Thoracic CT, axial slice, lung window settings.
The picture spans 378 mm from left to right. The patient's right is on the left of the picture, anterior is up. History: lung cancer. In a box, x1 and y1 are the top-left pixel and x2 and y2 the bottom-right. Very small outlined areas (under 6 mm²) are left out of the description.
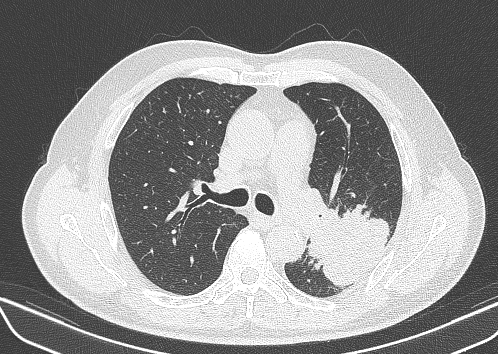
Description: A solid mass is seen within the mid left lung, posteriorly; it measures about 6.8 x 6.2 cm here. Location on the image: x1=305 y1=207 x2=390 y2=286.
IMPRESSION: In keeping with the known lung cancer.